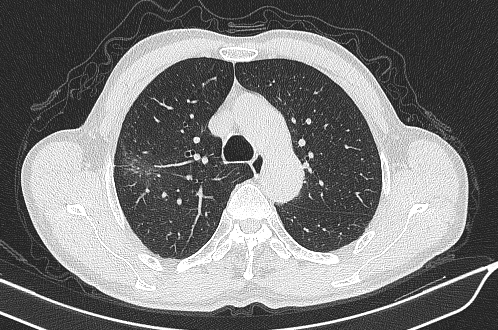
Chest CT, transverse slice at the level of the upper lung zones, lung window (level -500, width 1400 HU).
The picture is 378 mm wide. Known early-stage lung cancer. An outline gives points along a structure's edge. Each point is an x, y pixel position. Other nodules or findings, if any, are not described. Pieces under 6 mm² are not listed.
Description: This slice shows a lesion within the upper right lung, with aerated lung around it, about 1.6 x 1.3 cm. This slice lies near the upper end of the tumor. Its outline runs through (132, 151) (135, 153) (136, 157) (143, 163) (141, 166) (138, 164) (136, 165) (135, 166) (136, 169) (134, 171) (127, 164) (128, 162) (127, 159) (131, 155) (130, 153).